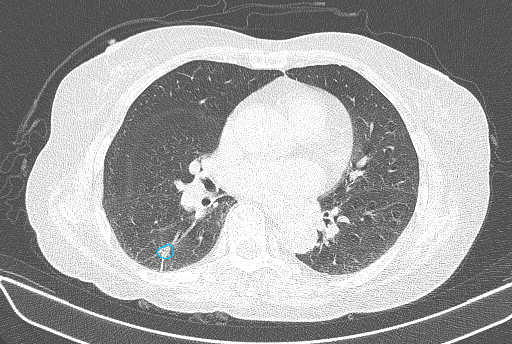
CT of the lungs, transverse slice, lung window (level -700, width 1500 HU).
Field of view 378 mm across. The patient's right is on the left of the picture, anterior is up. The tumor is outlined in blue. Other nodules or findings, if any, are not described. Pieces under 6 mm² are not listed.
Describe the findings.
There is a solid nodule within the mid right lung, with aerated lung around it, posteriorly, measuring about 1.1 x 1.0 cm on this slice. Primary lung cancer should be considered.